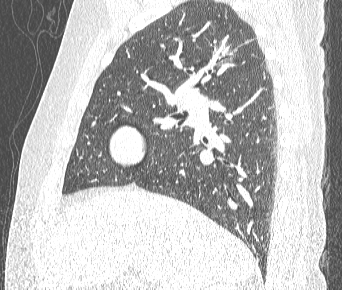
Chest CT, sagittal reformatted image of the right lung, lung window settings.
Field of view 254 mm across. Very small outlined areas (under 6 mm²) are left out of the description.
{"findings": "Nodule in the upper right lung, posteriorly, about 18 by 17 mm in this plane.", "impression": "Primary lung cancer should be considered."}